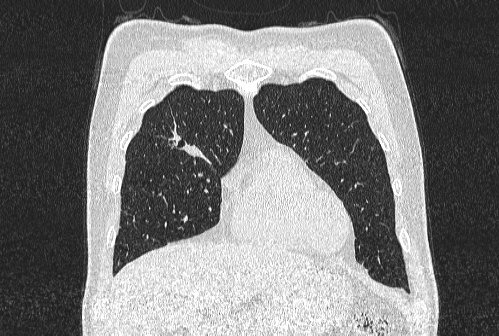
CT of the lungs, coronal reformatted image, lung window.
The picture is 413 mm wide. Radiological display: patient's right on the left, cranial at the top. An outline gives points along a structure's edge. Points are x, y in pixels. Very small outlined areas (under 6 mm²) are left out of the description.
On this image: The outlined tumor is cut in two separate parts on this plane. The tumor lies in the mid right lung, surrounded by aerated lung. Part 1 measures about 17 by 11 mm. Part 2 measures about 15 x 12 mm. Part 1. Its outline runs through (187, 142) (192, 142) (194, 144) (194, 146) (200, 151) (200, 155) (191, 155) (183, 149) (183, 146) (185, 146). Part 2. Its edge follows (173, 129) (173, 133) (174, 134) (175, 133) (175, 129) (176, 135) (179, 138) (183, 139) (183, 141) (179, 141) (177, 145) (173, 146) (172, 144) (170, 144) (170, 141) (173, 138).
Impression: Suspicious for primary lung cancer.